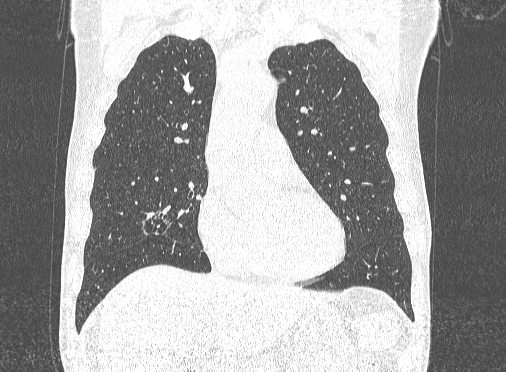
CT of the chest, coronal reformat, lung window settings.
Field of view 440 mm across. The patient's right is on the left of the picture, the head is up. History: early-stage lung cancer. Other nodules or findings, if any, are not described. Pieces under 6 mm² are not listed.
This plane shows a nodule in the lower right lung, surrounded by aerated lung, about 34 x 24 mm. In keeping with the known early-stage lung cancer.